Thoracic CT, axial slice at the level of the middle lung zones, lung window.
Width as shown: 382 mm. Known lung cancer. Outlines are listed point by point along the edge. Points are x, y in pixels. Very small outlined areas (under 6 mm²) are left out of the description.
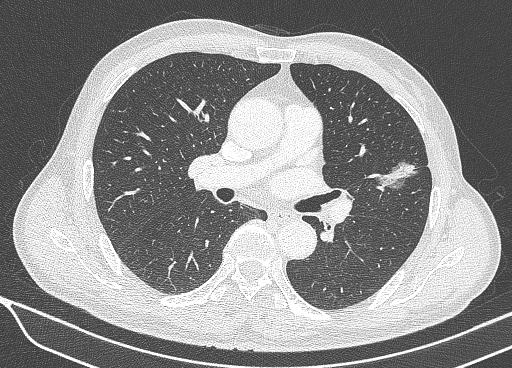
On this image: There is a mass in the mid left lung, surrounded by aerated lung, measuring about 35 by 19 mm on this slice. Its outline runs through (400, 163) (403, 164) (406, 163) (410, 166) (412, 165) (415, 166) (417, 169) (416, 175) (413, 177) (405, 178) (401, 185) (394, 189) (392, 188) (387, 190) (379, 189) (376, 181) (372, 177) (373, 174) (376, 172) (381, 174) (385, 170) (389, 172) (391, 169) (395, 168).
Conclusion: This is the known lung cancer.